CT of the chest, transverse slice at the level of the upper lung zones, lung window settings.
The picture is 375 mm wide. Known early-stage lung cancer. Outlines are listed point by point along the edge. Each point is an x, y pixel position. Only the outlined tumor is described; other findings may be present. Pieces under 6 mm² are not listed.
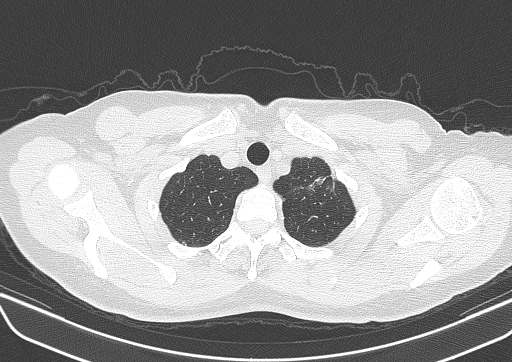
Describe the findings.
This slice shows a lesion within the upper left lung, with aerated lung around it, about 9 x 6 mm. The tumor is larger on the slices below.
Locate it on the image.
Its outline runs through (313, 181) (317, 183) (317, 187) (315, 189) (312, 188) (309, 190) (308, 189) (311, 187) (311, 183).